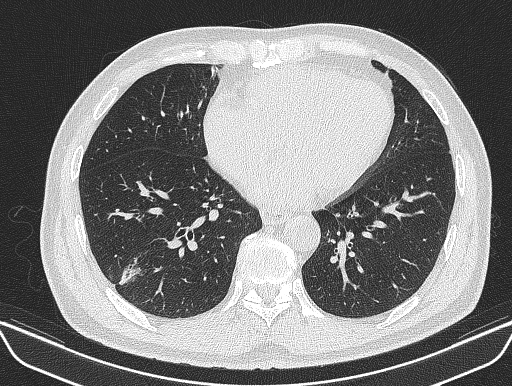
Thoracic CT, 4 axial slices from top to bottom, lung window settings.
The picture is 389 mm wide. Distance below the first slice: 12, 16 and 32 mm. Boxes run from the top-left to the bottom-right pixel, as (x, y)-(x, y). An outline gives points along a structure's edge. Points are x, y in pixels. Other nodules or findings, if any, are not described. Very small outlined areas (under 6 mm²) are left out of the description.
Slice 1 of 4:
There is a lesion in the lower right lung, surrounded by aerated lung, toward the back, measuring about 20 by 17 mm on this slice. The tumor is larger on the slices below. Position: (119, 263)-(143, 286).
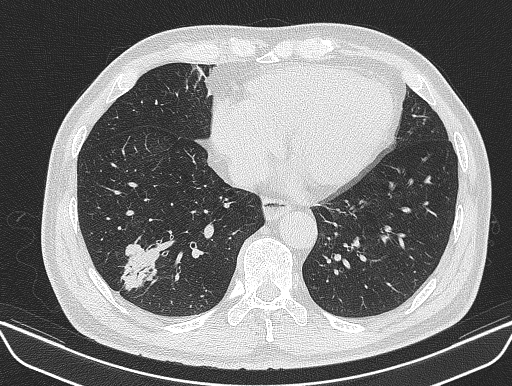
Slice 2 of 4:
It measures about 41 x 33 mm on this slice. Its bounding box is (119, 244)-(160, 291).
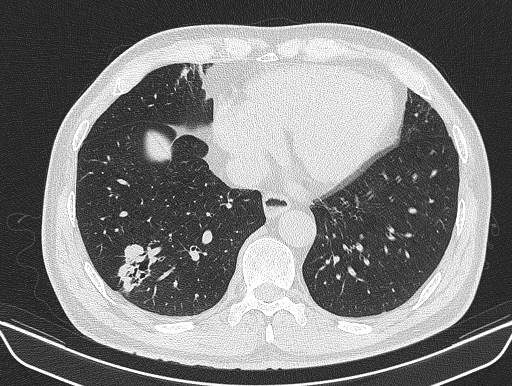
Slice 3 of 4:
The solid mass measures about 3.8 x 3.1 cm here. Location on the image: (117, 243)-(158, 290).
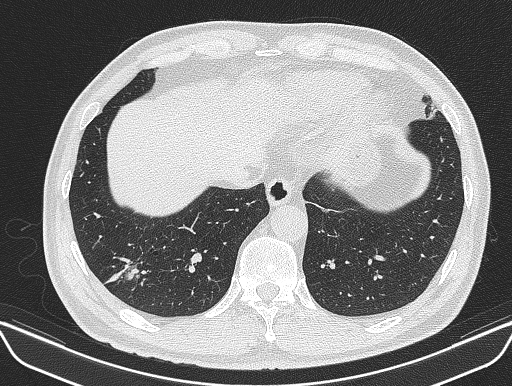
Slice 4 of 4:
The lesion measures about 2.0 x 1.7 cm here. This slice lies near the lower end of the tumor. Outline: (132, 259) (135, 261) (133, 264) (137, 268) (141, 266) (147, 273) (145, 275) (142, 273) (139, 276) (127, 282) (123, 278) (124, 276) (123, 272) (132, 264) (130, 262).
IMPRESSION: Solid mass measuring 4.1 x 3.3 cm on its widest slice and 43 mm from top to bottom, volume about 19 mL. Suspicious for primary lung cancer.